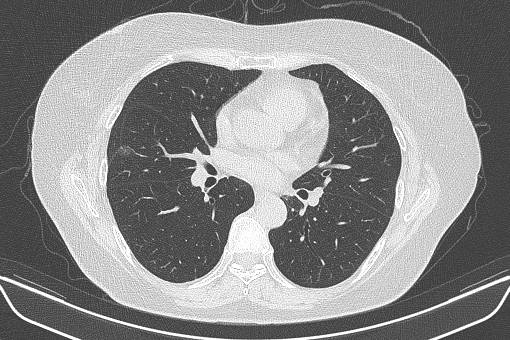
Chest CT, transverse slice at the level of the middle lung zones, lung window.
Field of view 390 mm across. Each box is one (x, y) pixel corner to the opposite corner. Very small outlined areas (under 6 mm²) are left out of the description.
FINDINGS: A nodule is seen within the mid right lung, with aerated lung around it; it measures about 14 by 8 mm here. This slice lies near the upper end of the tumor. It lies within (116, 146) to (132, 154).